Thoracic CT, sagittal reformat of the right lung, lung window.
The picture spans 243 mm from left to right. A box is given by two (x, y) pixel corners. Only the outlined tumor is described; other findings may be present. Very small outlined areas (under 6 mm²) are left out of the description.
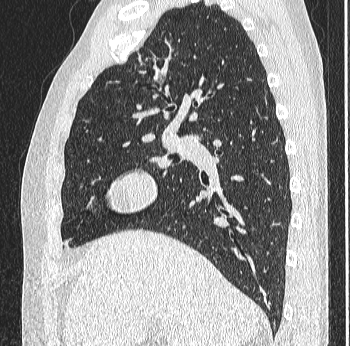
FINDINGS: A nodule is seen in the upper right lung, surrounded by aerated lung; it measures about 24 x 19 mm here. Location on the image: (144, 52)-(167, 83).
IMPRESSION: Suspicious for primary lung cancer.